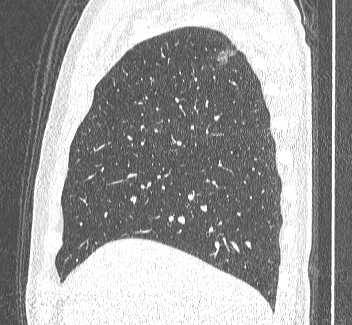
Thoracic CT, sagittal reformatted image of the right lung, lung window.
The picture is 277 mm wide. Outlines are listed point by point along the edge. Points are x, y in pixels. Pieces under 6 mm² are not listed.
Description: A nodule is seen in the upper right lung, surrounded by aerated lung, posteriorly; it measures about 18 by 14 mm here. Its outline runs through (221, 50) (234, 50) (236, 52) (235, 56) (228, 58) (227, 65) (222, 65) (220, 63) (218, 63) (216, 60) (216, 57) (217, 55) (220, 54).
Conclusion: Suspicious for primary lung cancer.